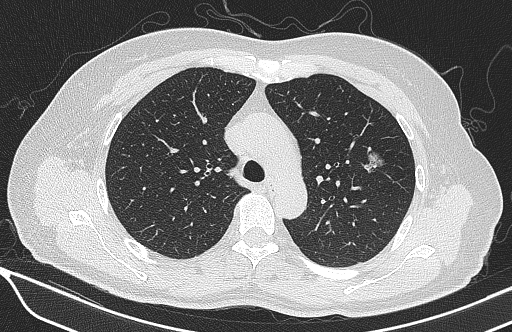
CT of the lungs, axial slice, lung window.
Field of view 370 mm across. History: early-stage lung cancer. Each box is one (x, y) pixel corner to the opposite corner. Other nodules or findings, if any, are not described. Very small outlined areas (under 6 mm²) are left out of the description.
On this image: This slice shows a nodule within the left lung, with aerated lung around it, about 1.6 x 1.5 cm. Its bounding box is (363, 153) to (383, 173).
Conclusion: This is the known early-stage lung cancer.